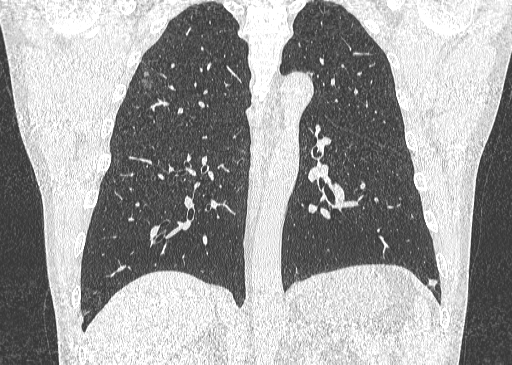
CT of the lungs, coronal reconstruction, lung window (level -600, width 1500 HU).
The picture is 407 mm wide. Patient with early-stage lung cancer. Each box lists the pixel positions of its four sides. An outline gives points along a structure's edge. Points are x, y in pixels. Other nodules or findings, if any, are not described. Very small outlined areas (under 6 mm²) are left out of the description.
On this image: Two separate areas of tumor are outlined on this plane. The tumor lies within the upper right lung, with aerated lung around it. Part 1 measures about 10 by 8 mm. Part 2 measures about 6 by 3 mm. Only the margin of the tumor lies in this plane. Part 1. Its edge follows (144, 81) (151, 82) (152, 86) (151, 90) (145, 90). Part 2. Location on the image: left=144, top=70, right=147, bottom=76.